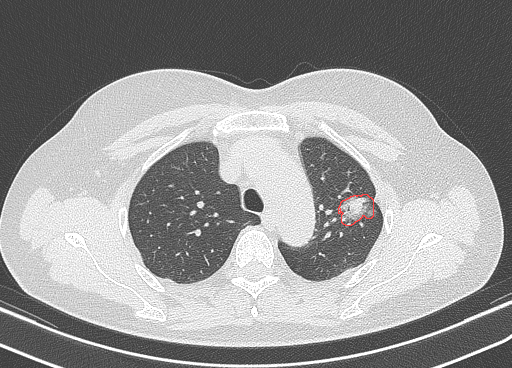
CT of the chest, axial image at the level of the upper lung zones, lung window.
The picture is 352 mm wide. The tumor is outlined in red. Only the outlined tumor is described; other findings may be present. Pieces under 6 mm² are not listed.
FINDINGS: Lesion within the upper left lung, with aerated lung around it, about 2.6 x 2.0 cm in this plane.
Summary: Concerning for primary lung cancer.